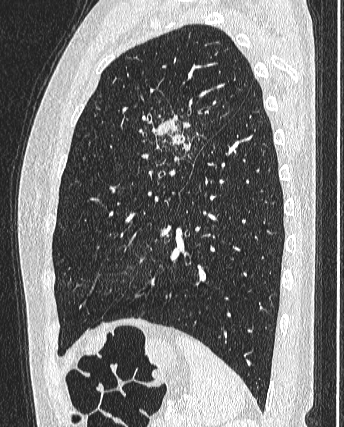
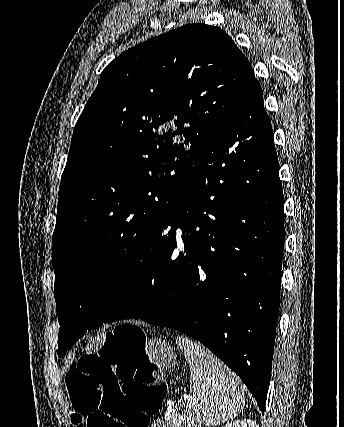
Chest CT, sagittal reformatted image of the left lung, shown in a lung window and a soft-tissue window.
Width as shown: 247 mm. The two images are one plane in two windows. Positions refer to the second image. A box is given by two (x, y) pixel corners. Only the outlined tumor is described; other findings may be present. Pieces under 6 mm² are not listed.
There is a lesion in the left lung, surrounded by aerated lung, measuring about 18 by 12 mm on this plane. Only the margin of the tumor lies in this plane. Location on the image: (154, 121)-(177, 137).